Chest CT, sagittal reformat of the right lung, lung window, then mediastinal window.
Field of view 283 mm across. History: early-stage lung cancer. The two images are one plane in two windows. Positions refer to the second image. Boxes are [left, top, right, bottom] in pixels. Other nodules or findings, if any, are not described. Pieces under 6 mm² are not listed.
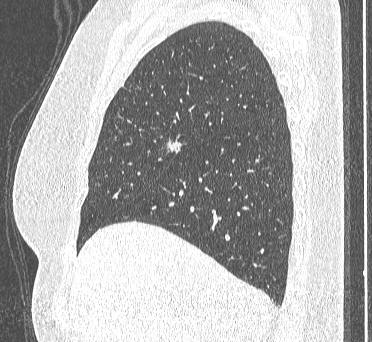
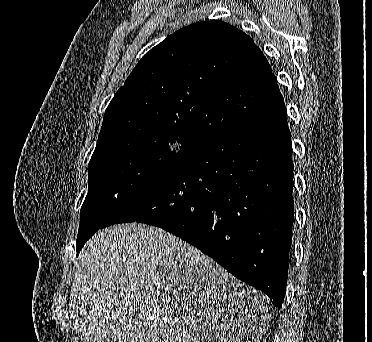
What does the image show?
A nodule is seen within the mid right lung, with aerated lung around it; it measures about 14 x 14 mm here. In keeping with the known early-stage lung cancer.
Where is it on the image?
Its bounding box is [166, 140, 181, 153].